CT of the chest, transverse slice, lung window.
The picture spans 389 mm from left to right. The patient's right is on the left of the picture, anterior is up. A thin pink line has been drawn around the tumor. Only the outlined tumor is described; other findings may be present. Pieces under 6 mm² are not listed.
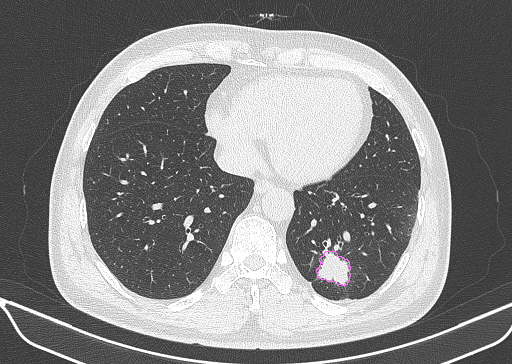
Findings: There is a solid nodule in the lower left lung, surrounded by aerated lung, posteriorly, measuring about 29 x 25 mm on this slice.
Impression: Concerning for primary lung cancer.